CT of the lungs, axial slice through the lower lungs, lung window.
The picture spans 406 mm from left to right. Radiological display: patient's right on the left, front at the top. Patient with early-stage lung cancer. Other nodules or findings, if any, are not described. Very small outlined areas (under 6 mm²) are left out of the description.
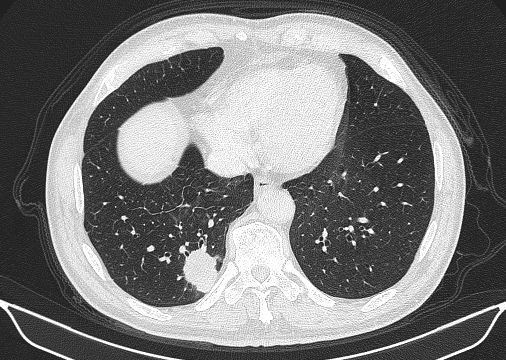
On this image: A solid mass is seen within the lower right lung, posteriorly; it measures about 3.6 x 3.4 cm here.
IMPRESSION: In keeping with the known early-stage lung cancer.